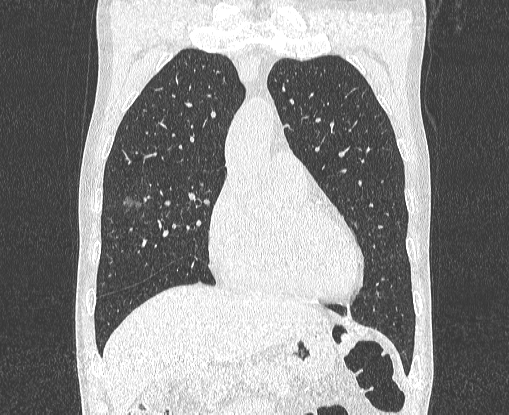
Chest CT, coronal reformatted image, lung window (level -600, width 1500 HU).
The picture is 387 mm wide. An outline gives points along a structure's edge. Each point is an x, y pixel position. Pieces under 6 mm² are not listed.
On this image: A nodule is seen within the mid right lung, with aerated lung around it; it measures about 18 x 14 mm here. Its edge follows 137,193 139,198 141,200 144,200 144,206 139,207 137,210 135,210 133,207 130,206 123,206 122,201 126,198 127,195 131,195 133,199.
Summary: Primary lung cancer should be considered.